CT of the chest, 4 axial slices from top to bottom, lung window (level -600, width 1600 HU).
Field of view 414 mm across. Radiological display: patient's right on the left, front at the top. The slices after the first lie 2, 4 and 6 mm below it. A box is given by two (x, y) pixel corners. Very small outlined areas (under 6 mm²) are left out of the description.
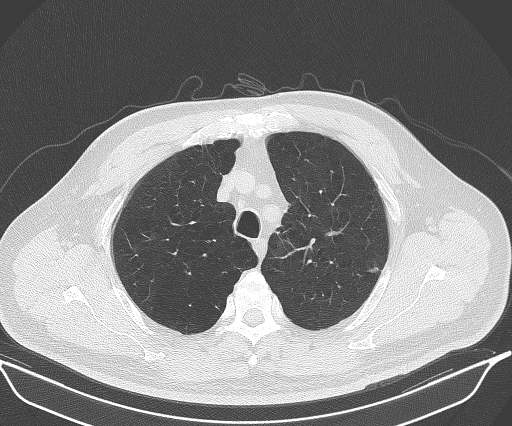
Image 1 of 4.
A nodule is seen within the upper left lung, with aerated lung around it; it measures about 10 x 8 mm here. It lies within (368, 266)-(378, 273).
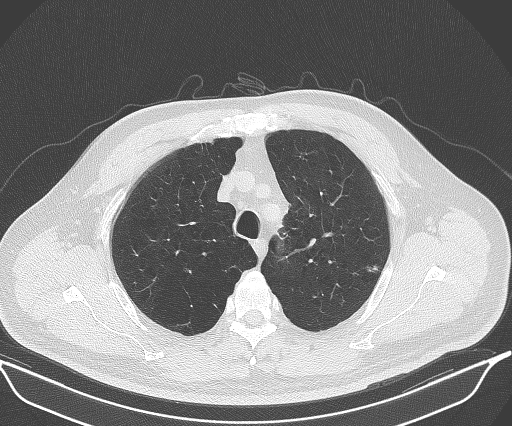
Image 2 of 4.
The nodule measures about 10 by 9 mm here. Its bounding box is (367, 264)-(378, 273).
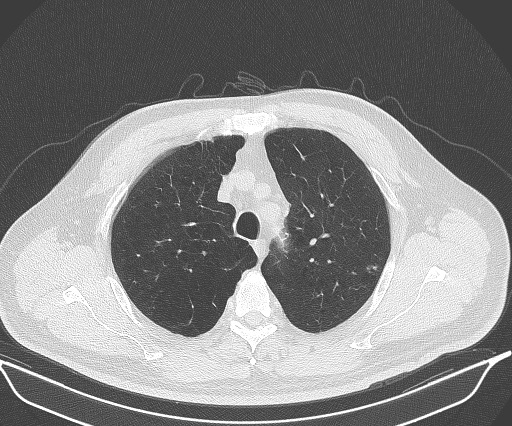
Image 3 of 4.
It measures about 10 by 8 mm on this slice. Position: (366, 264)-(377, 273).
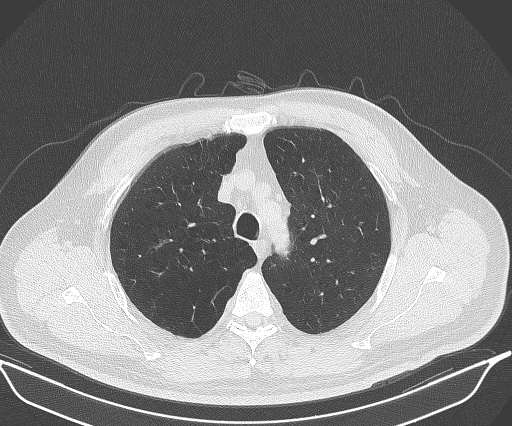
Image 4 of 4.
The nodule measures about 7 x 6 mm here. Position: (368, 266)-(375, 272).
Summary: Nodule measuring 10 by 9 mm on its widest slice and 10 mm from top to bottom, volume about 0.35 mL. Suspicious for primary lung cancer.